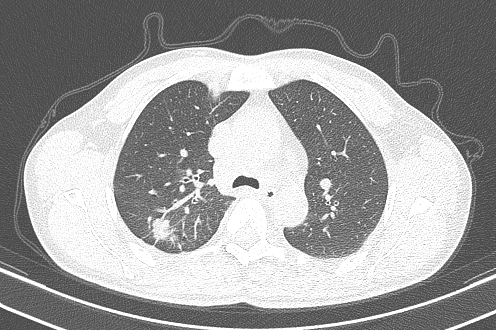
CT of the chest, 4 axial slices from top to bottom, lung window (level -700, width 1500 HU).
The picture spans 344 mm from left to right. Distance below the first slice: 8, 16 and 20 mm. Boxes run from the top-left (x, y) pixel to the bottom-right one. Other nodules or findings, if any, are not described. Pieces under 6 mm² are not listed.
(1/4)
There is a lesion within the right lung, with aerated lung around it, posteriorly, measuring about 25 by 20 mm on this slice. Location on the image: (151, 216) to (182, 242).
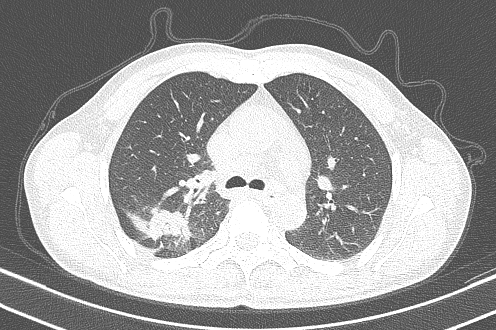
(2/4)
The solid mass measures about 34 x 24 mm here. Its bounding box is (142, 208) to (190, 242).
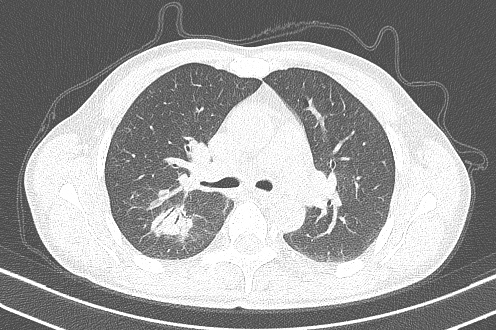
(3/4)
At this level it is about 33 by 26 mm. Its bounding box is (151, 201) to (192, 238).
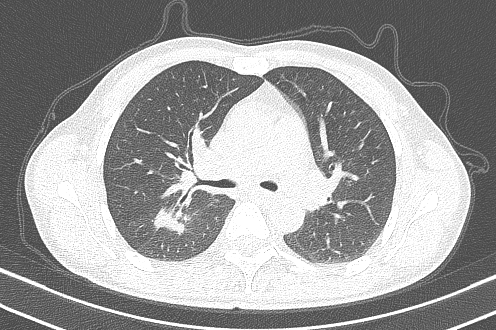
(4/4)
A solid lesion is seen in the mid right lung, surrounded by aerated lung, toward the back; it measures about 28 x 23 mm here. Its bounding box is (154, 203) to (191, 234).
Conclusion: The solid mass measures 3.4 x 2.4 cm at its widest and spans 32 mm craniocaudally. Concerning for primary lung cancer.